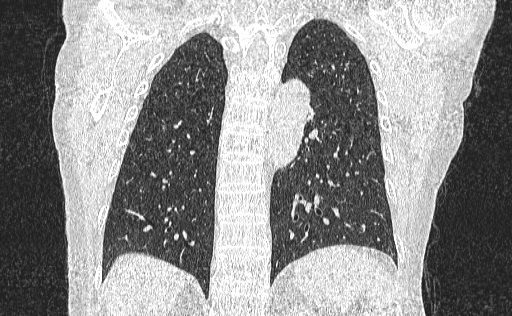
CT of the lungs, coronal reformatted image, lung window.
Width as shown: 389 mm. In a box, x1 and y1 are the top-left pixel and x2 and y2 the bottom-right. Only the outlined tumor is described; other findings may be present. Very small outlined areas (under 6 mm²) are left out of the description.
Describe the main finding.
This plane shows a nodule within the mid right lung, with aerated lung around it, about 11 x 5 mm. Only the margin of the tumor lies in this plane.
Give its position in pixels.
Position: x1=161 y1=121 x2=167 y2=135.